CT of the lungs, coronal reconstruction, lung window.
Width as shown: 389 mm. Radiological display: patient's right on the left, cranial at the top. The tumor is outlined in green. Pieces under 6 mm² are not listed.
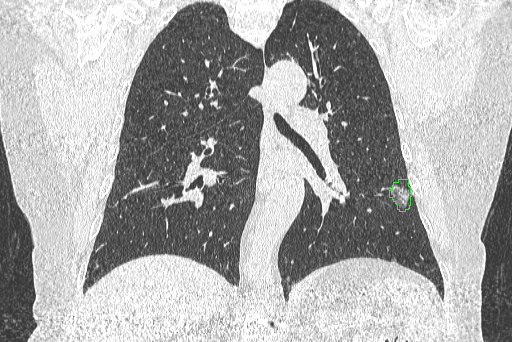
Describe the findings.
Nodule within the left lung, about 24 x 17 mm in this plane. Primary lung cancer should be considered.